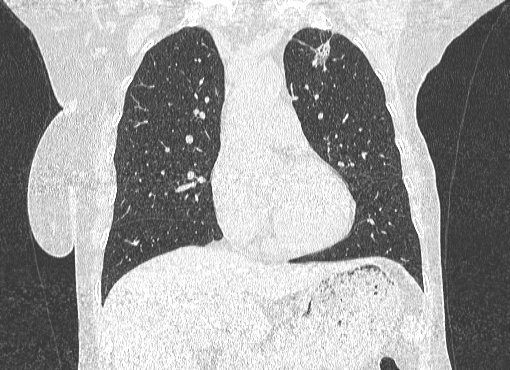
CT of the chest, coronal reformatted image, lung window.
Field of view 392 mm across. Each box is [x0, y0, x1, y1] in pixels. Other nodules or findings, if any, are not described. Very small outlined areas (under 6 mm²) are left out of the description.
- Findings: This plane shows a nodule within the upper left lung, with aerated lung around it, about 24 x 16 mm.
- Position: Its bounding box is [313, 40, 332, 68].
- Impression: Primary lung cancer should be considered.